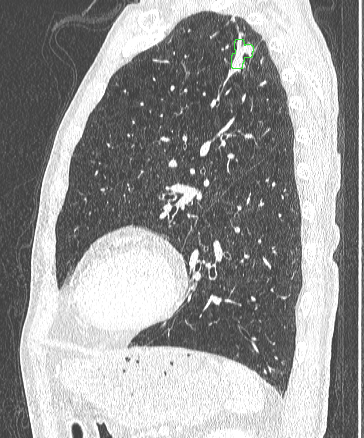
Chest CT, sagittal reconstruction through the left lung, lung window (level -650, width 1500 HU).
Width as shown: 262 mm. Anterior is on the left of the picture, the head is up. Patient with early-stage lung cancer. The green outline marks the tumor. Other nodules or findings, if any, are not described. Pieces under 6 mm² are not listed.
Description: A solid nodule is seen in the upper left lung, surrounded by aerated lung, toward the back; it measures about 21 x 15 mm here.
Summary: In keeping with the known early-stage lung cancer.